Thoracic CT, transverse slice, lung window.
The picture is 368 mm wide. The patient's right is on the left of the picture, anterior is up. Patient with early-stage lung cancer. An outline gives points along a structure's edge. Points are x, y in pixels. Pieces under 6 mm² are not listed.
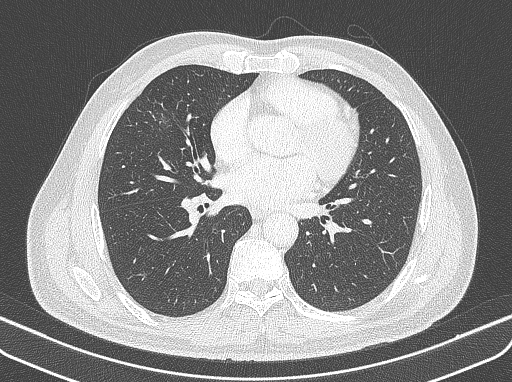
FINDINGS: A nodule is seen in the mid right lung, surrounded by aerated lung, anteriorly; it measures about 12 x 6 mm here. This slice lies near the lower end of the tumor. Its edge follows 159,115 162,115 163,117 166,118 166,123 168,124 168,128 165,128 165,125 162,124.